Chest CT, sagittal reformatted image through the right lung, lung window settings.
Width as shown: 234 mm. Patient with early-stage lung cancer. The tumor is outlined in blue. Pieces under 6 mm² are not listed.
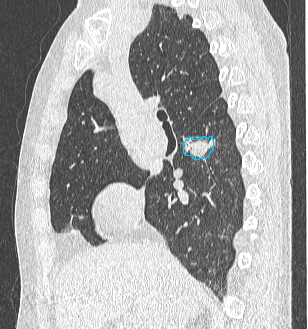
On this image: A solid lesion is seen within the mid right lung, toward the back; it measures about 2.4 x 1.9 cm here.
Conclusion: In keeping with the known early-stage lung cancer.